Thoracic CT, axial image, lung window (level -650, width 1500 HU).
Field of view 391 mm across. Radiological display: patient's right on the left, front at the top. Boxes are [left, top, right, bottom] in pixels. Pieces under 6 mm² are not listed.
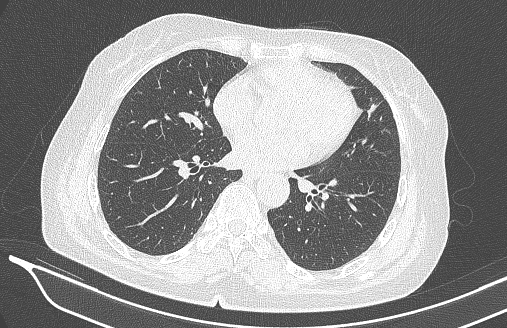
FINDINGS: There is a nodule in the left lung, surrounded by aerated lung, anteriorly, measuring about 11 x 6 mm on this slice. The tumor is larger on the slices above. Its bounding box is [367, 104, 375, 117].